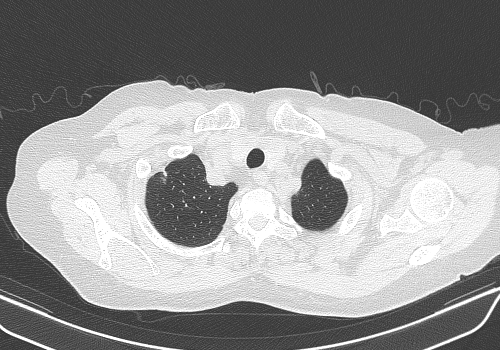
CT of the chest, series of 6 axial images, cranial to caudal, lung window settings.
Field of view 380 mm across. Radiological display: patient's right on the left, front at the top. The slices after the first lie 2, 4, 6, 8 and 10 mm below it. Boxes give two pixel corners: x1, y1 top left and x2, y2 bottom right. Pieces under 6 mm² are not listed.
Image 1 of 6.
There is a nodule in the upper right lung, measuring about 14 by 10 mm on this slice. Its bounding box is x1=157 y1=167 x2=168 y2=183.
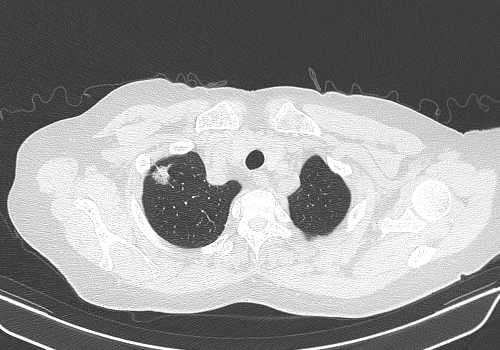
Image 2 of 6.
Solid nodule in the upper right lung, surrounded by aerated lung, about 18 by 16 mm in this plane.
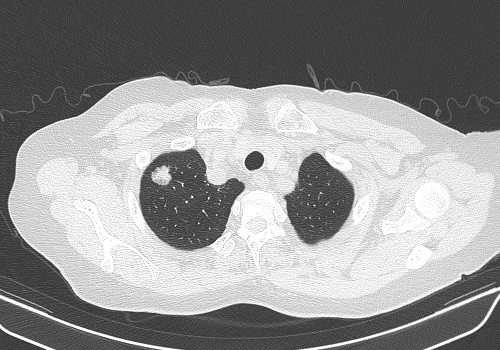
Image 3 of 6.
At this level it is about 1.9 x 1.7 cm.
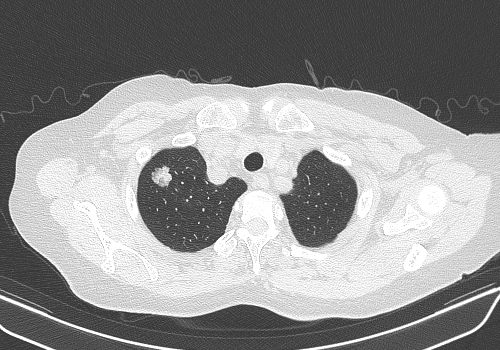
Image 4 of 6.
At this level it is about 18 x 16 mm.
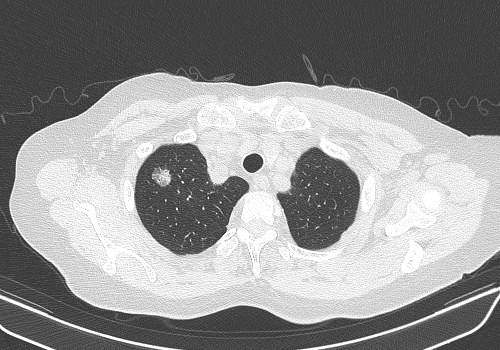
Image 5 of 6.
The solid nodule measures about 18 by 15 mm here.
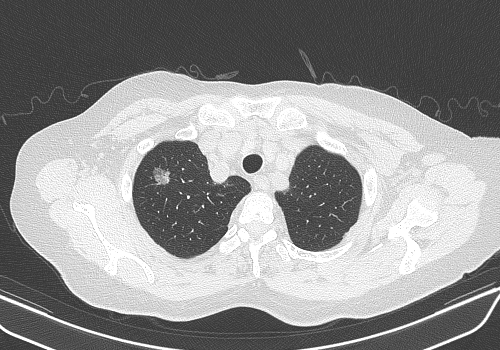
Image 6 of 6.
It measures about 17 x 13 mm on this slice.
Impression: Solid nodule measuring 1.9 x 1.7 cm on its widest slice and 15 mm from top to bottom, volume about 2.2 mL. Primary lung cancer should be considered.